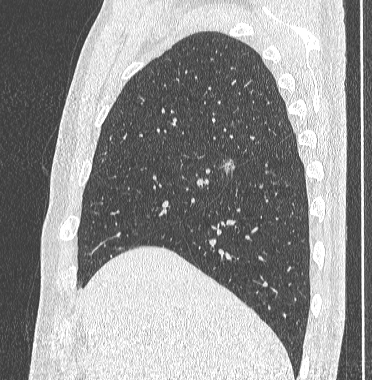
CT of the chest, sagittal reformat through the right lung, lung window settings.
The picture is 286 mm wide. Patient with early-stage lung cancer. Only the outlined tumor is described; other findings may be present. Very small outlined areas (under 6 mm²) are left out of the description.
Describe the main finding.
There is a nodule within the mid right lung, with aerated lung around it, measuring about 1.7 x 1.5 cm on this plane. This is the known early-stage lung cancer.